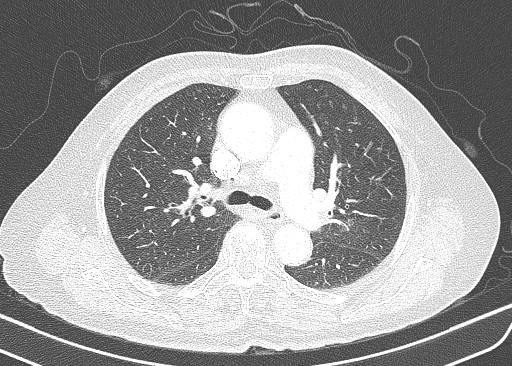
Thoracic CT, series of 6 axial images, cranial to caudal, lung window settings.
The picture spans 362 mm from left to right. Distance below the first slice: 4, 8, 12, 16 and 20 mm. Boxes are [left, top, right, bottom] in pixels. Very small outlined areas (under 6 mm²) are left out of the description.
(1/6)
This slice shows a nodule within the left lung, with aerated lung around it, about 1.2 x 1.0 cm. The tumor is larger on the slices below. Position: [345, 218, 358, 230].
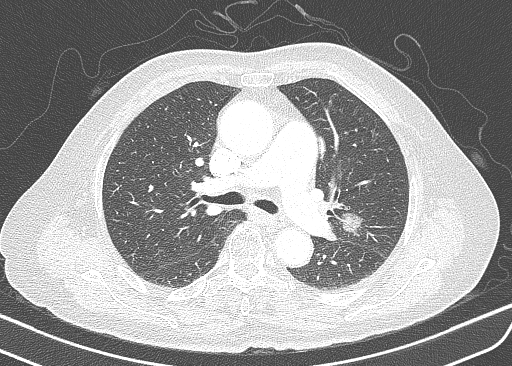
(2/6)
Solid nodule within the mid left lung, with aerated lung around it, about 17 by 16 mm in this plane. Location on the image: [342, 213, 361, 233].
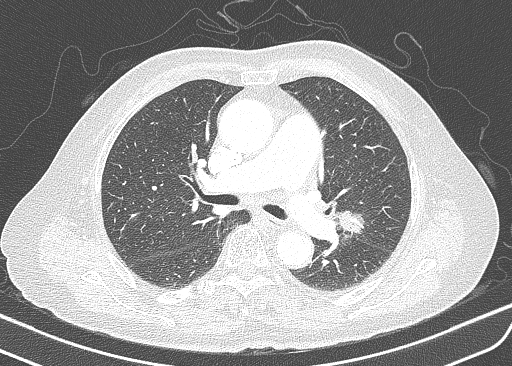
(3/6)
It measures about 23 by 19 mm on this slice. It lies within [338, 210, 366, 235].
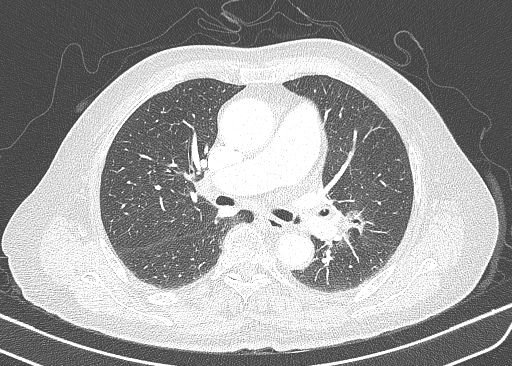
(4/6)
This slice shows a solid nodule within the mid left lung, about 2.4 x 2.1 cm. It lies within [340, 210, 367, 239].
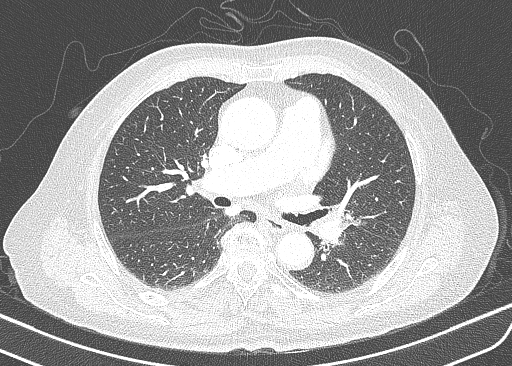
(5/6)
At this level it is about 18 by 12 mm. Location on the image: [343, 213, 367, 227].
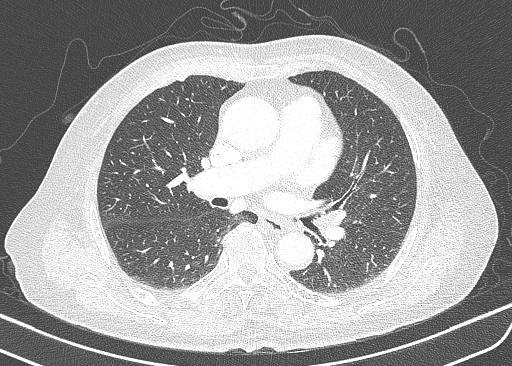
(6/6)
A nodule is seen in the mid left lung, surrounded by aerated lung; it measures about 6 by 5 mm here. This slice lies near the lower end of the tumor. Location on the image: [354, 218, 361, 224].
Conclusion: Solid nodule measuring 24 by 21 mm on its widest slice and 23 mm from top to bottom, volume about 3.7 mL. Concerning for primary lung cancer.